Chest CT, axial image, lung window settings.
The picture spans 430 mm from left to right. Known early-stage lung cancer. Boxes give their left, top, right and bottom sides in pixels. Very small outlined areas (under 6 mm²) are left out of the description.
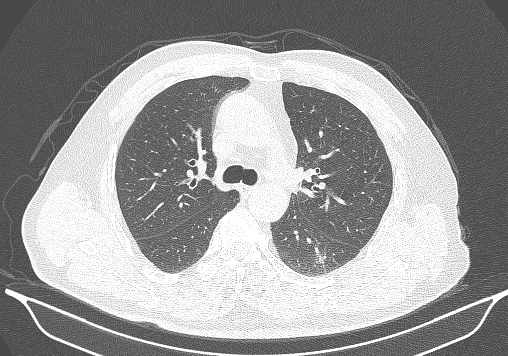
{"findings": "Nodule within the mid left lung, with aerated lung around it, posteriorly, about 15 x 9 mm in this plane.", "position": "Its bounding box is left=316, top=248, right=324, bottom=264.", "impression": "This is the known early-stage lung cancer."}